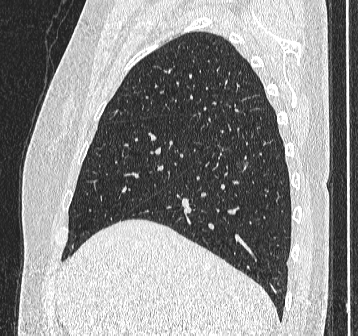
CT of the chest, sagittal reconstruction of the right lung, lung window (level -500, width 1400 HU).
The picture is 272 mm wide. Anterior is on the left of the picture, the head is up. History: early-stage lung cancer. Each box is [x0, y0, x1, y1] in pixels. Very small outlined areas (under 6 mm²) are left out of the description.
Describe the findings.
This plane shows a nodule in the mid right lung, surrounded by aerated lung, posteriorly, about 8 x 7 mm. This is the known early-stage lung cancer.
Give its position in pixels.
Location on the image: [238, 158, 248, 166].